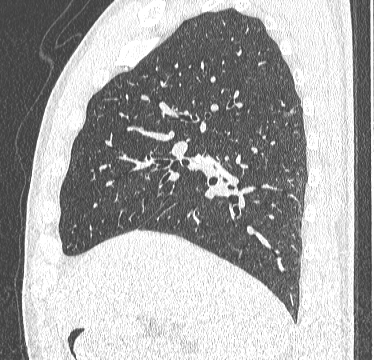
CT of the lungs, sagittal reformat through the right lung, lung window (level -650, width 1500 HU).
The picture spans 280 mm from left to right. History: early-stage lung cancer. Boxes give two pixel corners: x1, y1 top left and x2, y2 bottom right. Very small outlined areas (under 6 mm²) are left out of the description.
Description: There is a nodule in the right lung, surrounded by aerated lung, toward the back, measuring about 11 x 9 mm on this plane. It lies within x1=284 y1=108 x2=295 y2=120.
Conclusion: This is the known early-stage lung cancer.